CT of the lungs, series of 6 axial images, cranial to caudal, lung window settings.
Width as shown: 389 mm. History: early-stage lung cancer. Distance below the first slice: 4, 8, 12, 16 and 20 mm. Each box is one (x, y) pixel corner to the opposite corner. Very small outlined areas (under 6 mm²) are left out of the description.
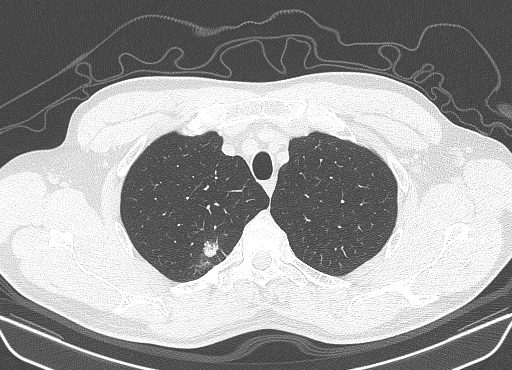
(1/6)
This slice shows a nodule within the upper right lung, toward the back, about 1.6 x 1.1 cm. It lies within (202, 240) to (217, 259).
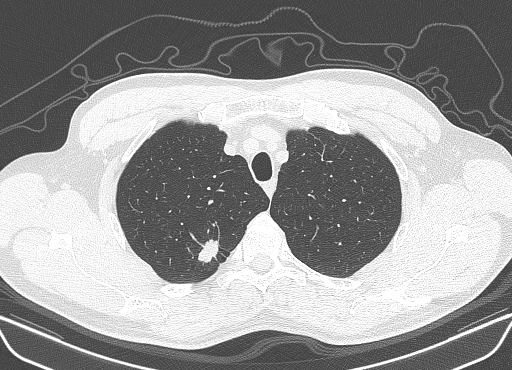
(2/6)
At this level it is about 20 x 15 mm. It lies within (198, 239) to (218, 262).
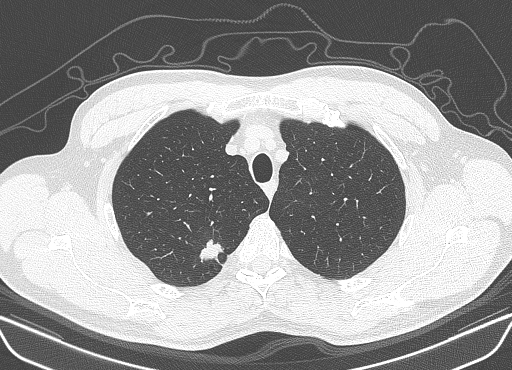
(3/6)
It measures about 1.9 x 1.7 cm on this slice. It lies within (199, 239) to (221, 261).
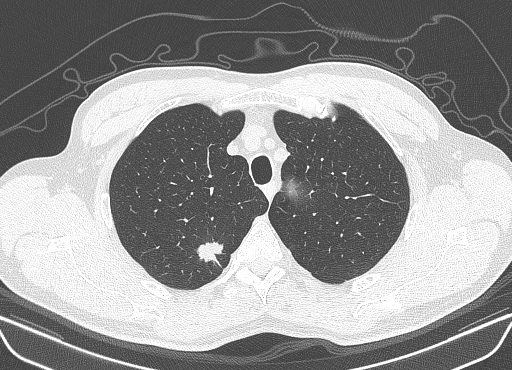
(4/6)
At this level it is about 22 by 17 mm. Position: (197, 241) to (224, 262).
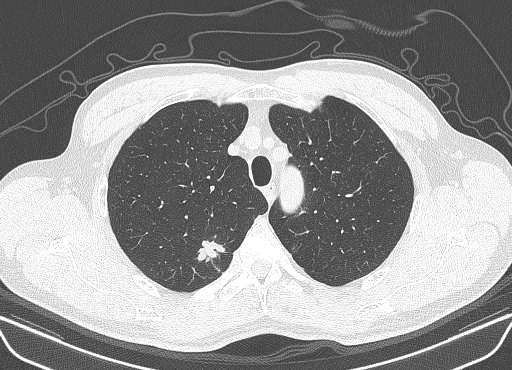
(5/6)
The solid nodule measures about 24 by 18 mm here. Position: (197, 240) to (226, 263).
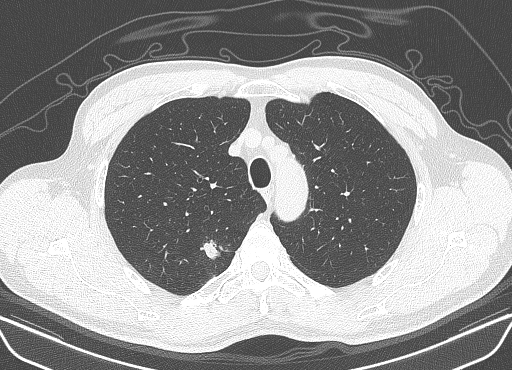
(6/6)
At this level it is about 1.8 x 1.3 cm. Its bounding box is (200, 242) to (222, 258).
Conclusion: Solid nodule measuring 24 by 18 mm on its widest slice and 29 mm from top to bottom, volume about 4.8 mL. This is the known early-stage lung cancer.